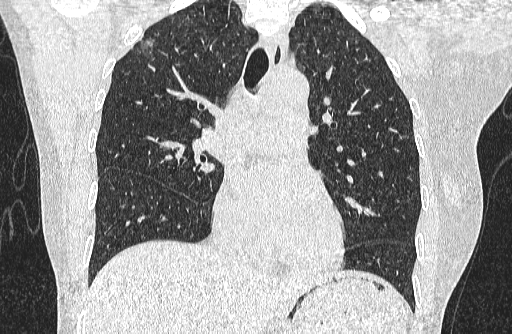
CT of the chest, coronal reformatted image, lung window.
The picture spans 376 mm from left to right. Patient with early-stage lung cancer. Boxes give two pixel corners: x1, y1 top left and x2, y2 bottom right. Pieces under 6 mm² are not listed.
Findings: A nodule is seen in the upper right lung; it measures about 14 by 11 mm here. Position: x1=136 y1=39 x2=153 y2=52.
Summary: In keeping with the known early-stage lung cancer.